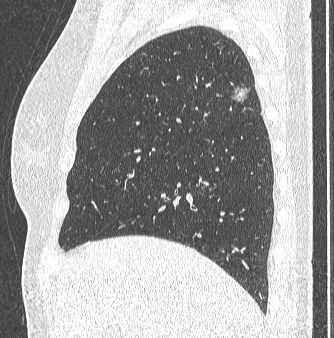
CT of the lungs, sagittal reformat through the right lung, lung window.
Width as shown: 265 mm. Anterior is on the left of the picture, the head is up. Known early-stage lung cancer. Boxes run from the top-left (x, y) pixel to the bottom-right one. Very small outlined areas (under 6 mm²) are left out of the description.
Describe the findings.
There is a nodule in the right lung, surrounded by aerated lung, toward the back, measuring about 18 by 15 mm on this plane. In keeping with the known early-stage lung cancer.
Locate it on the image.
It lies within (232, 84) to (249, 103).